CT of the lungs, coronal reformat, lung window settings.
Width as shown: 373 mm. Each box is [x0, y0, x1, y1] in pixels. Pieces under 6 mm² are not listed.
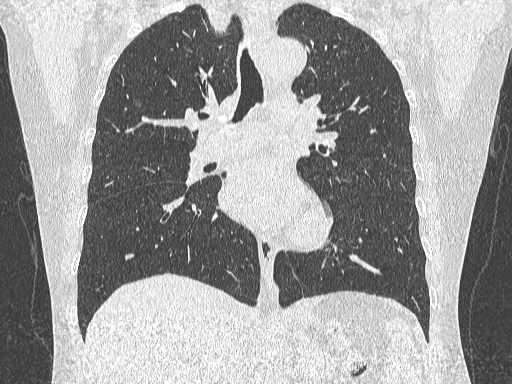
Description: Nodule in the upper right lung, surrounded by aerated lung, about 7 x 6 mm in this plane. Only the margin of the tumor lies in this plane. Its bounding box is [136, 100, 142, 109].